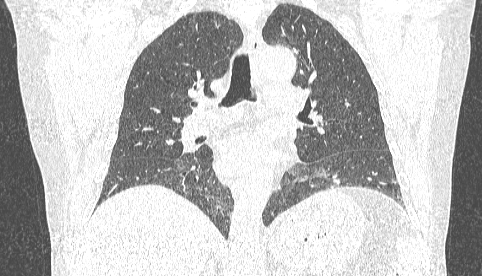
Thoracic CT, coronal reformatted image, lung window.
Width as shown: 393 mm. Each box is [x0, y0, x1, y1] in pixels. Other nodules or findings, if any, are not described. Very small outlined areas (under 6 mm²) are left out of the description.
{"findings": "There is a pure ground-glass nodule in the upper right lung, surrounded by aerated lung, measuring about 1.6 x 1.0 cm on this plane.", "position": "It lies within [188, 17, 200, 35].", "impression": "Suspicious for primary lung cancer."}